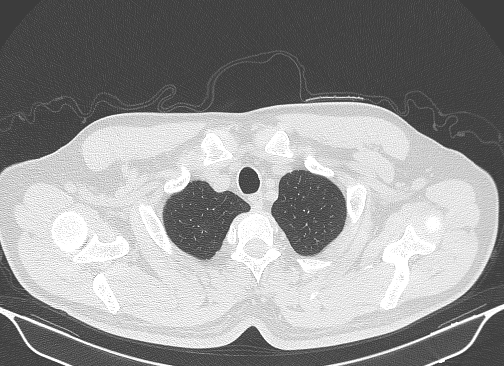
Thoracic CT, axial slice, lung window (level -600, width 1600 HU).
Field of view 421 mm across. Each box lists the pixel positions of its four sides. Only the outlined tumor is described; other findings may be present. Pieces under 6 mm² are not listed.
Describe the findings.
There is a nodule within the upper right lung, with aerated lung around it, measuring about 10 by 8 mm on this slice. This slice lies near the lower end of the tumor.
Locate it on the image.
Its bounding box is left=198, top=223, right=207, bottom=233.